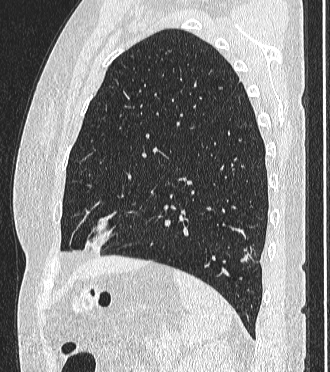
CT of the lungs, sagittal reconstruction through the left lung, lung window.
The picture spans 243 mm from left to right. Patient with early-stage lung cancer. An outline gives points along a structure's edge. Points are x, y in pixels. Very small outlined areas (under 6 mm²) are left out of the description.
This plane shows a nodule within the lower left lung, with aerated lung around it, posteriorly, about 14 by 6 mm. Its outline runs through (247, 247) (250, 247) (251, 249) (250, 257) (247, 258) (243, 264) (242, 258) (244, 256). This is the known early-stage lung cancer.